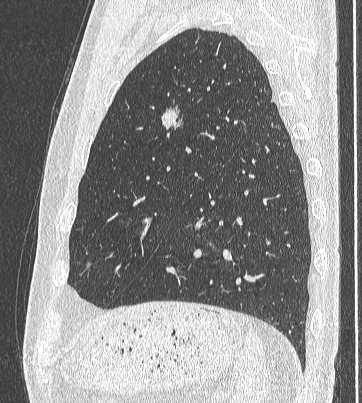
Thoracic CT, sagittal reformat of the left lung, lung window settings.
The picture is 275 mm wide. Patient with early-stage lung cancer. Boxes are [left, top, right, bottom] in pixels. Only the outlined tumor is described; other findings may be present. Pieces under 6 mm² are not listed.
{"findings": "This plane shows a nodule within the left lung, with aerated lung around it, about 21 by 19 mm.", "position": "[161, 105, 184, 127].", "impression": "This is the known early-stage lung cancer."}